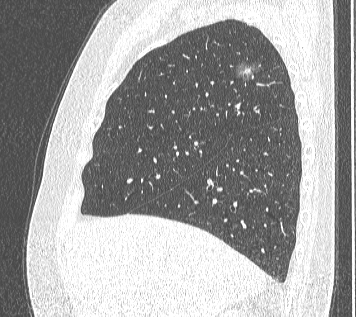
Chest CT, sagittal reformatted image through the right lung, lung window (level -700, width 1500 HU).
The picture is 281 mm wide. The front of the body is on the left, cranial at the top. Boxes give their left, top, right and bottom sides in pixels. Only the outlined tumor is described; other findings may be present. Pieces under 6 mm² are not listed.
Description: This plane shows a nodule within the upper right lung, with aerated lung around it, toward the back, about 24 by 20 mm. Position: left=236, top=60, right=262, bottom=83.
IMPRESSION: Primary lung cancer should be considered.